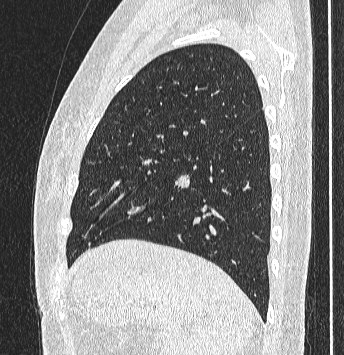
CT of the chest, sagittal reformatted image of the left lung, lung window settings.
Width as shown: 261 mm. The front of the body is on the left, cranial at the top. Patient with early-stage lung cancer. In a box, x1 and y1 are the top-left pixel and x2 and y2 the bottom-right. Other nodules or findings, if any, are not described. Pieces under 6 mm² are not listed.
There is a solid nodule in the left lung, surrounded by aerated lung, measuring about 13 x 12 mm on this plane. Position: x1=175 y1=174 x2=190 y2=187. In keeping with the known early-stage lung cancer.